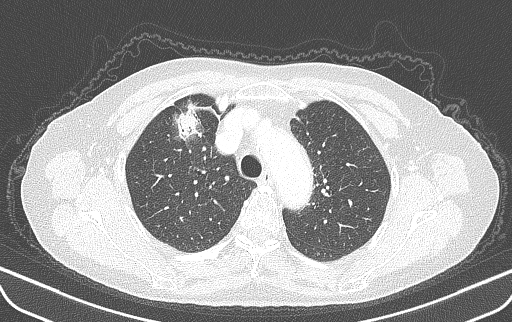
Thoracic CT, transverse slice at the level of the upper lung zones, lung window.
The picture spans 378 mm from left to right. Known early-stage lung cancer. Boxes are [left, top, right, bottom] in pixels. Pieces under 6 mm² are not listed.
Lesion in the upper right lung, surrounded by aerated lung, toward the front, about 29 by 24 mm in this plane. Its bounding box is [172, 102, 202, 139]. In keeping with the known early-stage lung cancer.